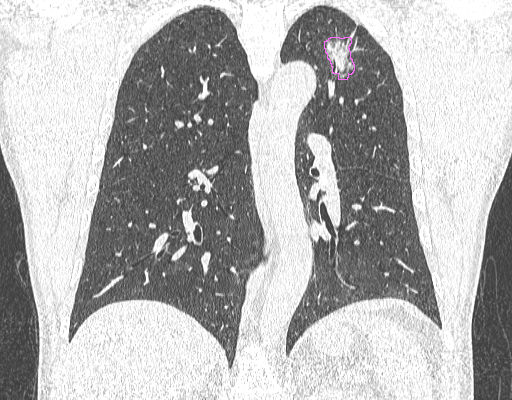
CT of the chest, coronal reformatted image, lung window settings.
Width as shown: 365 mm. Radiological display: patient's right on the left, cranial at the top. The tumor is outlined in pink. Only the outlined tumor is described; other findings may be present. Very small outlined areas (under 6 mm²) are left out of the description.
{"findings": "Nodule within the upper left lung, with aerated lung around it, about 3.1 x 2.0 cm in this plane.", "impression": "Concerning for primary lung cancer."}